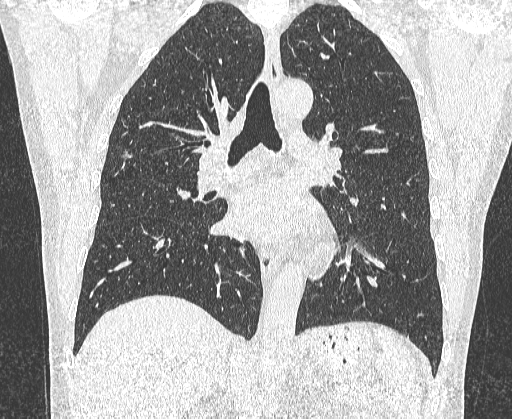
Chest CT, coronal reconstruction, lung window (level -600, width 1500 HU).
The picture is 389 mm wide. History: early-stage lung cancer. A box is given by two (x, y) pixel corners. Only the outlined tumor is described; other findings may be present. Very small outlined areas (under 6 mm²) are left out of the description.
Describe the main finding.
Nodule in the mid right lung, surrounded by aerated lung, about 13 by 9 mm in this plane. This is the known early-stage lung cancer.
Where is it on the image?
Its bounding box is (122, 149)-(134, 164).